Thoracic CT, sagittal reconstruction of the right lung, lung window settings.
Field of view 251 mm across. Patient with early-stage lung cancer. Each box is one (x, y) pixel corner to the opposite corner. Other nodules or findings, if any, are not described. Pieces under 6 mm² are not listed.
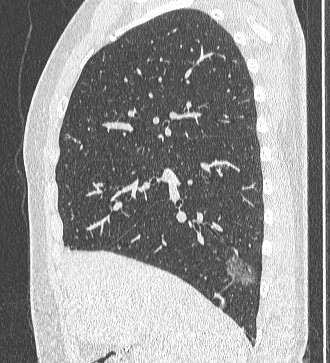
- Findings: There is a nodule in the lower right lung, surrounded by aerated lung, toward the back, measuring about 2.9 x 2.2 cm on this plane.
- Position: (226, 254) to (254, 285).
- Impression: This is the known early-stage lung cancer.